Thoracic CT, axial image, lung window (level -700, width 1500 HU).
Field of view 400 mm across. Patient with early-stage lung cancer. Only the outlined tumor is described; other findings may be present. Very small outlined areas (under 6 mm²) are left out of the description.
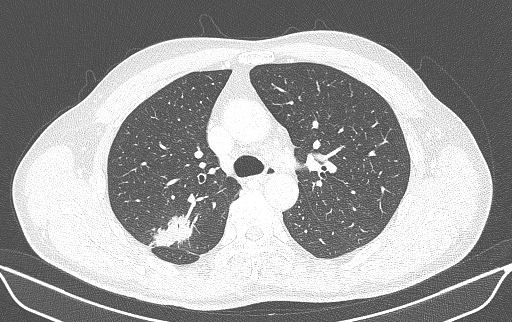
FINDINGS: Solid mass within the right lung, with aerated lung around it, posteriorly, about 37 x 21 mm in this plane.
IMPRESSION: This is the known early-stage lung cancer.